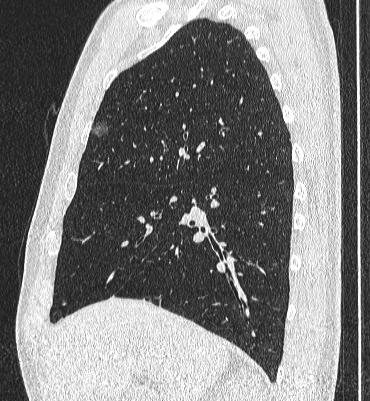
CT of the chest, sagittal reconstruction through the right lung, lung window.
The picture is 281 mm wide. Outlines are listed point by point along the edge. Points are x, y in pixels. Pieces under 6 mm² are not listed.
- Findings: Ground-glass nodule in the right lung, toward the front, about 17 by 15 mm in this plane.
- Position: Its outline runs through (99, 120) (110, 122) (110, 128) (108, 129) (108, 136) (97, 137) (95, 136) (94, 133) (91, 132) (94, 122).
- Impression: Suspicious for primary lung cancer.